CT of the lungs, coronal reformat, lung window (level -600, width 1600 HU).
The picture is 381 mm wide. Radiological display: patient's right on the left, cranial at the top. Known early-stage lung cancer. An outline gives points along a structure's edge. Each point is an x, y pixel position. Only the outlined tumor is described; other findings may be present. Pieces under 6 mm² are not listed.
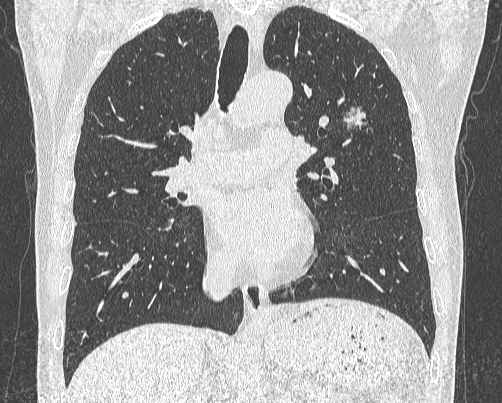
Nodule within the left lung, with aerated lung around it, about 22 by 21 mm in this plane. Its outline runs through 357,105 362,105 364,114 368,117 368,123 365,125 365,127 345,127 343,112 345,112 346,109 350,109 351,107 356,107. In keeping with the known early-stage lung cancer.